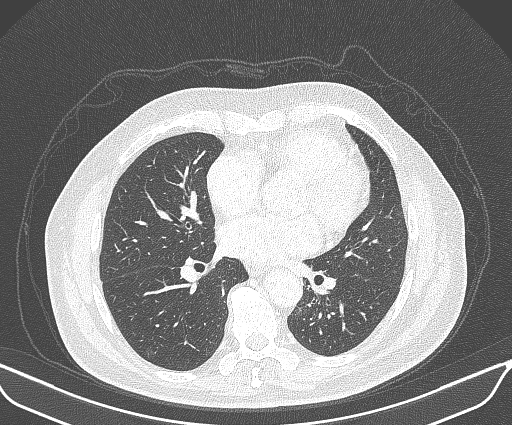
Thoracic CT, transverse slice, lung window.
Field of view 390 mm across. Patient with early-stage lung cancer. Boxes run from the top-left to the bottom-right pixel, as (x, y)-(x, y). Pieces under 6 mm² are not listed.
On this image: A lesion is seen in the mid left lung, posteriorly; it measures about 7 by 7 mm here. This slice lies near the lower end of the tumor. Position: (296, 310)-(303, 317).